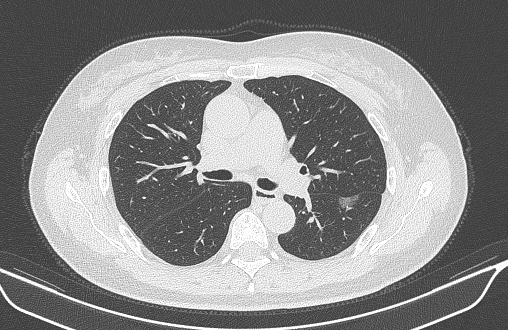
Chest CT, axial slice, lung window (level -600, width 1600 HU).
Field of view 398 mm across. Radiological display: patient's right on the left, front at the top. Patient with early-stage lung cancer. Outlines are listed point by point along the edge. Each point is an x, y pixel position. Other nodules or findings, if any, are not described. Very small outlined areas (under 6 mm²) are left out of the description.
- Findings: There is a nodule in the mid left lung, surrounded by aerated lung, measuring about 16 by 12 mm on this slice.
- Position: 355,195 357,197 357,200 355,202 356,205 354,207 351,208 342,208 341,207 340,199 342,197 346,198.
- Impression: In keeping with the known early-stage lung cancer.